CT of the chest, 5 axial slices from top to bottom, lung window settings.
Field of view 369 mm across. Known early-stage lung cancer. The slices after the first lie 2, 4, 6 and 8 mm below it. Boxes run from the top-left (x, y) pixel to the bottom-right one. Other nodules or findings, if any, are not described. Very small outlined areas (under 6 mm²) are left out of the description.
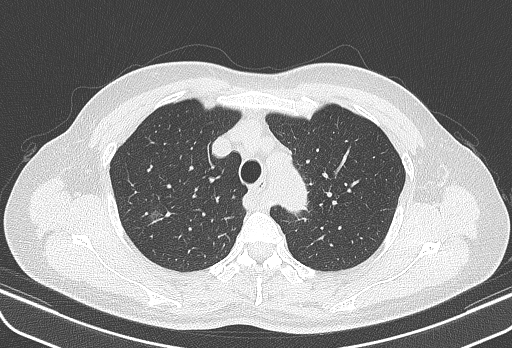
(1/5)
A nodule is seen within the upper right lung, with aerated lung around it; it measures about 9 x 9 mm here. Its bounding box is (151, 210) to (161, 221).
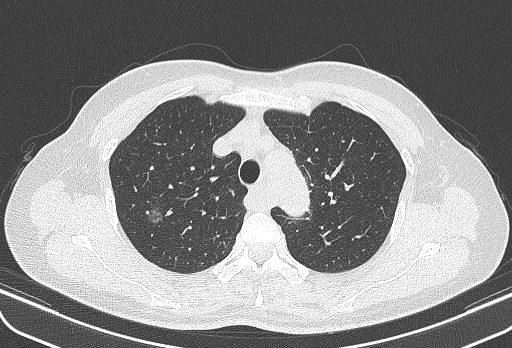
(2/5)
The nodule measures about 13 x 11 mm here. It lies within (148, 208) to (162, 223).
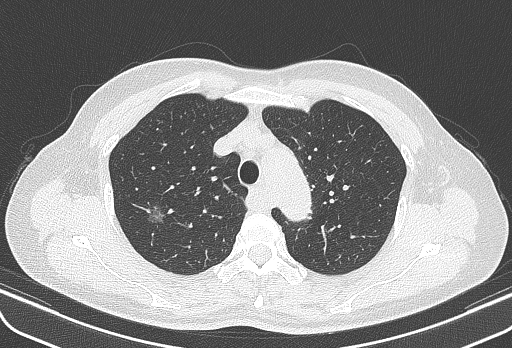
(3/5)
The nodule measures about 14 by 13 mm here. Location on the image: (147, 205) to (164, 223).
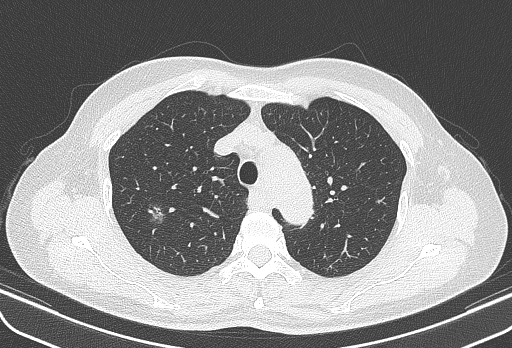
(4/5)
It measures about 16 x 12 mm on this slice.
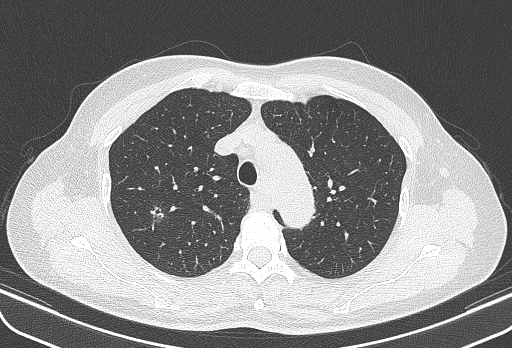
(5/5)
It measures about 14 x 11 mm on this slice. Its bounding box is (150, 206) to (164, 222).
Impression: The nodule measures 1.6 x 1.2 cm at its widest and spans 16 mm craniocaudally. In keeping with the known early-stage lung cancer.